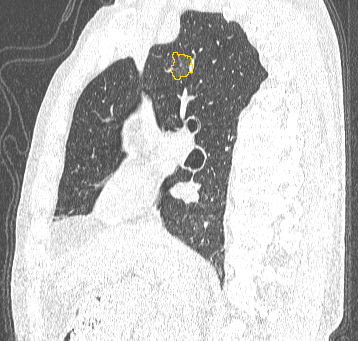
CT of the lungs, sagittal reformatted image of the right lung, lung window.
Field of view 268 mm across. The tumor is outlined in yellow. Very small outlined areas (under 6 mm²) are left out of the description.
Pure ground-glass nodule in the upper right lung, about 20 x 16 mm in this plane. Primary lung cancer should be considered.